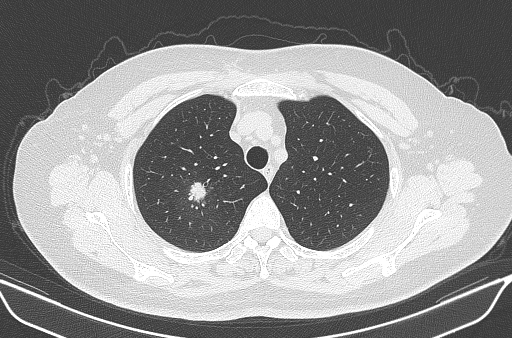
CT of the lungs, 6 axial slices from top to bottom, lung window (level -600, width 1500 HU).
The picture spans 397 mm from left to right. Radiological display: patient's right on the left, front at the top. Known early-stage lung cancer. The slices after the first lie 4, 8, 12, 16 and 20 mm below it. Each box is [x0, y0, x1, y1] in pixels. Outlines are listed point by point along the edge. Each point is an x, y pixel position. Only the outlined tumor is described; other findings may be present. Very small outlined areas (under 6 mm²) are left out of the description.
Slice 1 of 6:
This slice shows a solid nodule in the upper right lung, surrounded by aerated lung, about 16 by 15 mm. It lies within [188, 181, 206, 200].
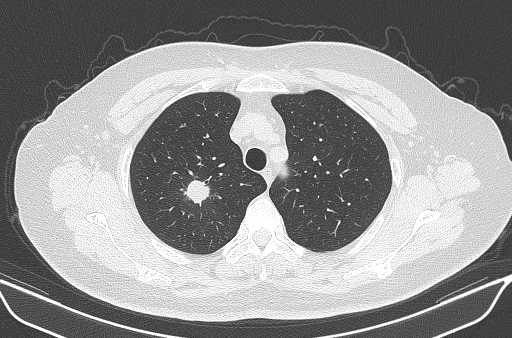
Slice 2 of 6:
At this level it is about 21 x 19 mm. Position: [184, 180, 210, 204].
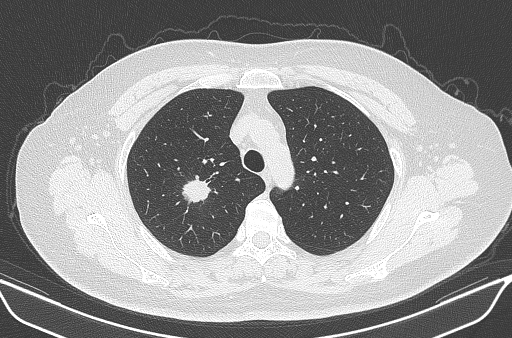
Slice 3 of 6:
It measures about 2.3 x 1.9 cm on this slice. It lies within [182, 180, 210, 201].
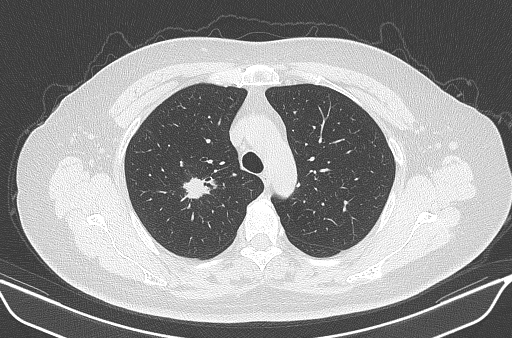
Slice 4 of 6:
It measures about 22 x 18 mm on this slice. Its bounding box is [183, 178, 209, 199].
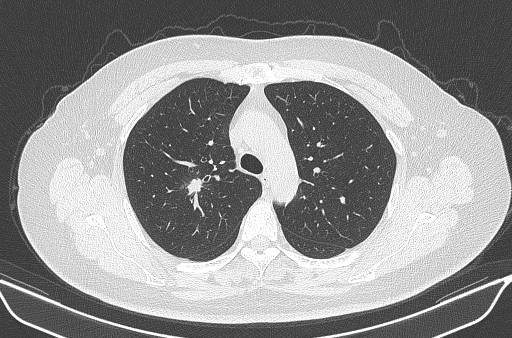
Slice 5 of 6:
It measures about 17 x 16 mm on this slice. It lies within [186, 177, 206, 195].
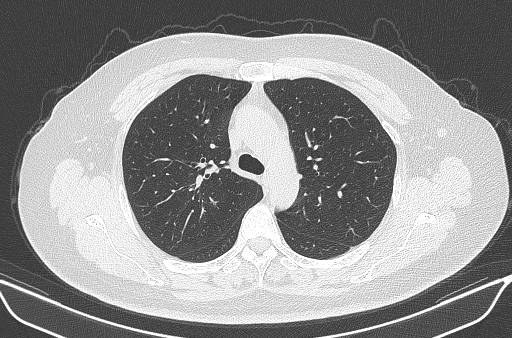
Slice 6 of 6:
It measures about 11 x 5 mm on this slice. The tumor is larger on the slices above. Outline: 197,178 198,178 199,186 197,186 196,188 192,190 192,187 196,184 195,181 197,180.
IMPRESSION: The solid nodule measures 23 x 19 mm at its widest and spans 24 mm craniocaudally. This is the known early-stage lung cancer.